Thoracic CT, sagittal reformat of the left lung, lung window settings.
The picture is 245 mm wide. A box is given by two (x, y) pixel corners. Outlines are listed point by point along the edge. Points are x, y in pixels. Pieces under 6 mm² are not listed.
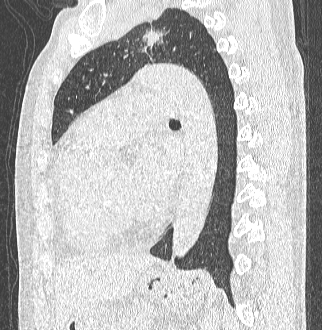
On this image: Two separate areas of tumor are outlined on this plane. The tumor lies in the upper left lung. Part 1 measures about 19 by 13 mm. Part 2 measures about 6 x 4 mm. Part 1. Outline: (150, 28) (155, 29) (164, 28) (165, 29) (165, 36) (162, 36) (160, 38) (160, 41) (155, 41) (153, 45) (147, 45) (147, 40) (143, 37) (143, 34) (147, 32). Part 2. Its bounding box is (143, 46)-(146, 52).
Impression: Suspicious for primary lung cancer.